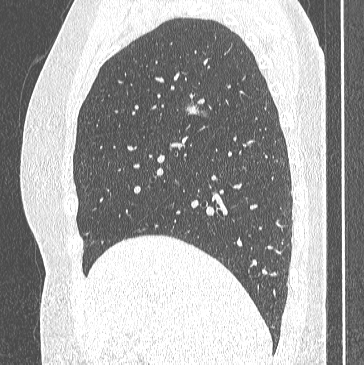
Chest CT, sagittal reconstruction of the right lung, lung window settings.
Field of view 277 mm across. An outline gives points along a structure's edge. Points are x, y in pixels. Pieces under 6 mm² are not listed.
FINDINGS: Nodule in the right lung, surrounded by aerated lung, about 20 by 14 mm in this plane. Its edge follows 188,100 203,101 203,108 207,109 208,114 197,116 192,116 191,114 183,114 183,108 186,107.
IMPRESSION: Suspicious for primary lung cancer.